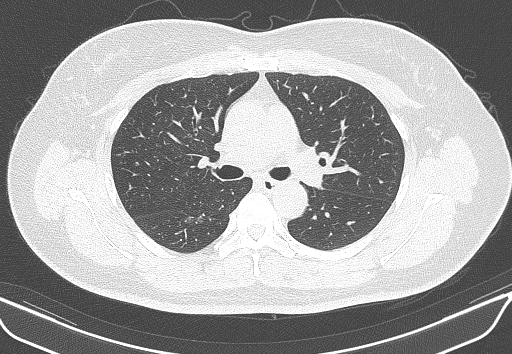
CT of the lungs, series of 5 axial images, cranial to caudal, lung window (level -650, width 1500 HU).
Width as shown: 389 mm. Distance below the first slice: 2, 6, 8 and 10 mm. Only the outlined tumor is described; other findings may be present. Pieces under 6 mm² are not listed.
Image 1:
This slice shows a nodule within the mid right lung, with aerated lung around it, posteriorly, about 1.6 x 1.1 cm. This slice lies near the upper end of the tumor.
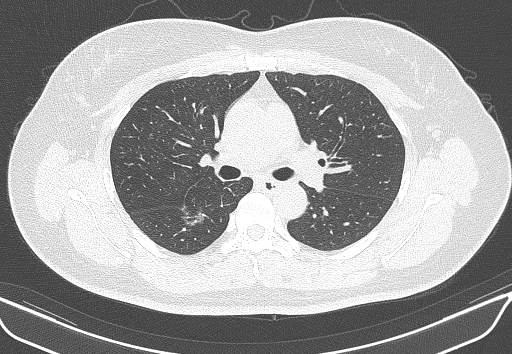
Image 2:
At this level it is about 22 by 17 mm.
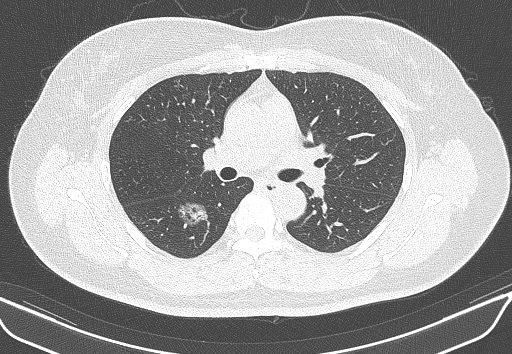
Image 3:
At this level it is about 23 by 19 mm.
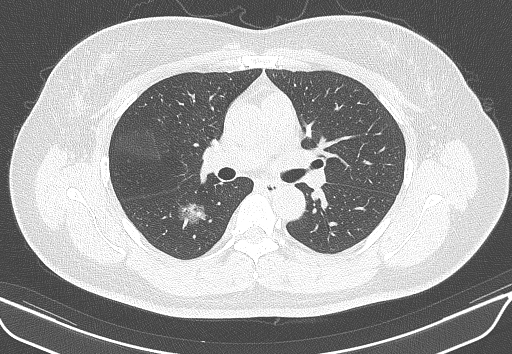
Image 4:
It measures about 2.2 x 1.7 cm on this slice.
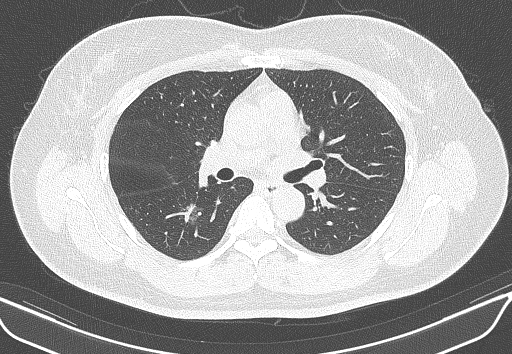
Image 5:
The nodule measures about 21 by 16 mm here.
Summary: The nodule measures 2.3 x 1.9 cm at its widest and spans 15 mm craniocaudally. Suspicious for primary lung cancer.